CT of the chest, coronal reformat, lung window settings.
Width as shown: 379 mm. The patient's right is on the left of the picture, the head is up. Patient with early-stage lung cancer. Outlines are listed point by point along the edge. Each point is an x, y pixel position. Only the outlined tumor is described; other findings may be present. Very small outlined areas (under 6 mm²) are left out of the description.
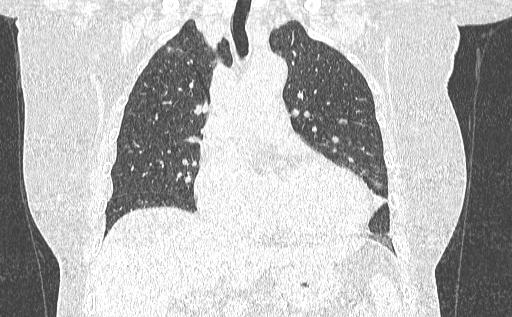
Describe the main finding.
Lesion within the upper right lung, with aerated lung around it, about 11 by 8 mm in this plane. Only the margin of the tumor lies in this plane.
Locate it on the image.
Its edge follows 167,45 172,45 174,49 178,47 179,49 178,52 170,54 166,50.